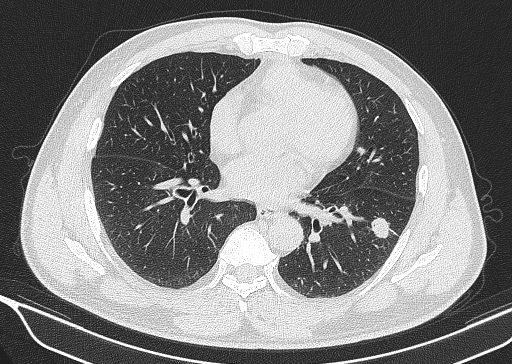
CT of the chest, transverse slice, lung window.
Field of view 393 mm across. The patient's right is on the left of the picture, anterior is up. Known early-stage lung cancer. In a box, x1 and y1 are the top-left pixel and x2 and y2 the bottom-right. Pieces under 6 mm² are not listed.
A solid nodule is seen within the lower left lung, with aerated lung around it, posteriorly; it measures about 17 by 14 mm here. Location on the image: x1=371 y1=216 x2=388 y2=236. In keeping with the known early-stage lung cancer.